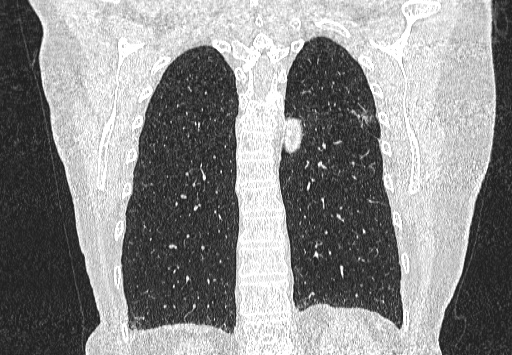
CT of the lungs, coronal reformatted image, lung window.
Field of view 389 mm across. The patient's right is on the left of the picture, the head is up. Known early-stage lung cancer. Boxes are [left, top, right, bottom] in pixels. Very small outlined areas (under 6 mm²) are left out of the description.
FINDINGS: Nodule in the left lung, about 15 x 12 mm in this plane. Its bounding box is [357, 111, 375, 125].
Conclusion: In keeping with the known early-stage lung cancer.